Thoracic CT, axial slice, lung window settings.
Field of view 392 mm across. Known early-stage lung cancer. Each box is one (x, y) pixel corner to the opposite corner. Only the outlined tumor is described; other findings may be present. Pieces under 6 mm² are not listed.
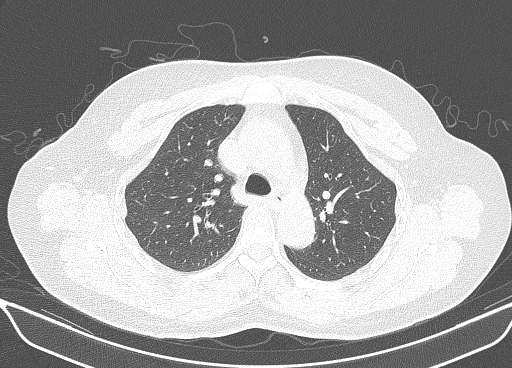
Description: This slice shows a nodule in the right lung, surrounded by aerated lung, about 6 x 4 mm. This slice lies near the lower end of the tumor. Its bounding box is (151, 219) to (158, 223).